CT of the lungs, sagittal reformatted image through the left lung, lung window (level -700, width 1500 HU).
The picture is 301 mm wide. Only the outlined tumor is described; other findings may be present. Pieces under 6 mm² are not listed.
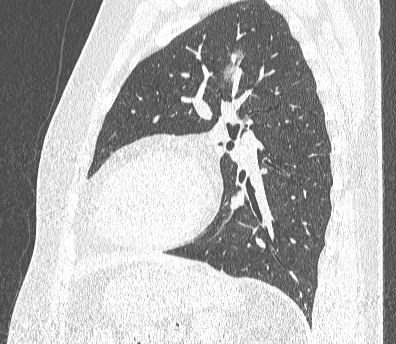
- Findings: There is a nodule in the upper left lung, surrounded by aerated lung, measuring about 28 x 18 mm on this plane.
- Impression: Concerning for primary lung cancer.